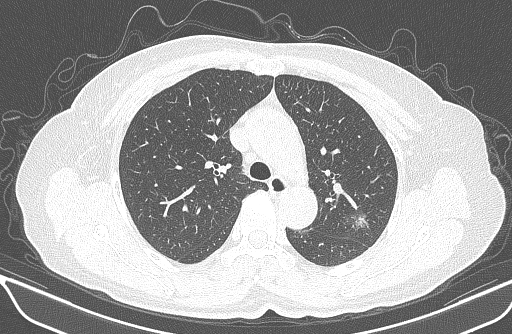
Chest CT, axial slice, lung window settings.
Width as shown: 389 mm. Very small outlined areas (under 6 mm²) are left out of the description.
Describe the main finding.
There is a nodule within the left lung, with aerated lung around it, toward the back, measuring about 2.0 x 1.7 cm on this slice. Primary lung cancer should be considered.